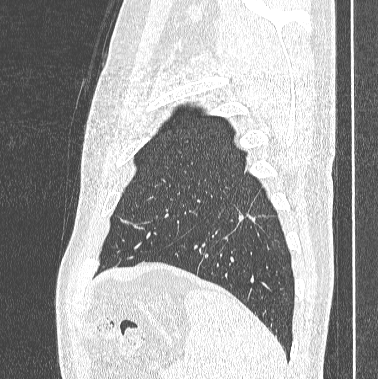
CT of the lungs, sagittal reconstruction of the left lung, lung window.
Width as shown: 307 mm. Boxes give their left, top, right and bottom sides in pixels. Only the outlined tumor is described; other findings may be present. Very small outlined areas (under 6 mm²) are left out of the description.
{"findings": "The outlined tumor is cut in two separate parts on this plane. The tumor lies within the left lung, with aerated lung around it. Part 1 measures about 1.4 x 1.2 cm. Part 2 measures about 6 by 2 mm. Only the margin of the tumor lies in this plane.", "position": "Part 1. Position: left=238, top=212, right=251, bottom=222. Part 2. Its bounding box is left=253, top=215, right=254, bottom=221."}